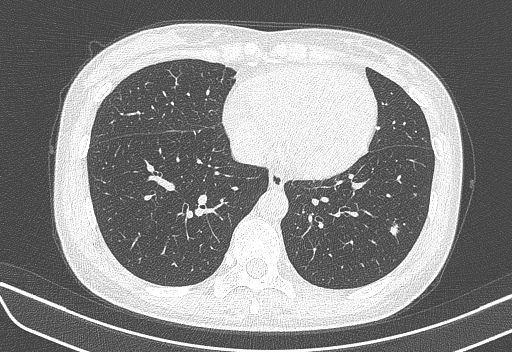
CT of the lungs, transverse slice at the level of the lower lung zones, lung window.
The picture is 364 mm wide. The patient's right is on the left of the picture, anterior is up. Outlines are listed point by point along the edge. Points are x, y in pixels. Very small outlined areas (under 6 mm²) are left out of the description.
- Findings: A nodule is seen within the lower left lung, with aerated lung around it, toward the back; it measures about 11 by 9 mm here. This slice lies near the upper end of the tumor.
- Position: Its edge follows 394,224 401,224 398,234 390,233 390,226.